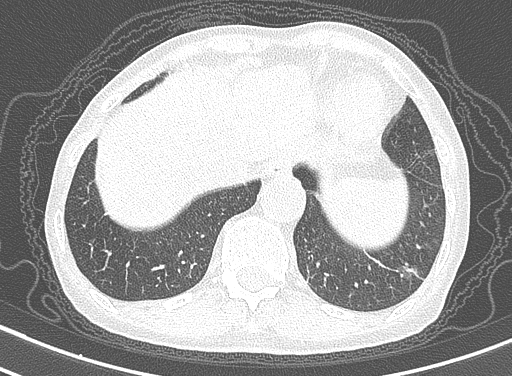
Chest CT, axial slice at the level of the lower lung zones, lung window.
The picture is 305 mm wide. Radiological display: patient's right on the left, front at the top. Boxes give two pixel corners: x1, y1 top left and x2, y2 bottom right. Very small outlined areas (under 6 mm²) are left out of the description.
Description: This slice shows a nodule in the lower left lung, surrounded by aerated lung, posteriorly, about 11 by 10 mm. Its bounding box is x1=400 y1=265 x2=417 y2=278.
Conclusion: Suspicious for primary lung cancer.